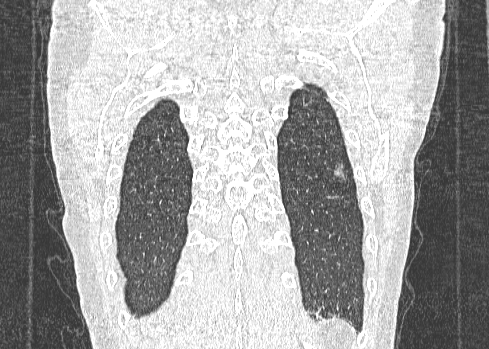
Thoracic CT, coronal reconstruction, lung window.
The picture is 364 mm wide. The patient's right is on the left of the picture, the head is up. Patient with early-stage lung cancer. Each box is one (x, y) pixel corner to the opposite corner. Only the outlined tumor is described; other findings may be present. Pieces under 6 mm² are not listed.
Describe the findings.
There is a nodule in the mid left lung, surrounded by aerated lung, measuring about 15 by 12 mm on this plane. In keeping with the known early-stage lung cancer.
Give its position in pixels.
Location on the image: (331, 160) to (343, 178).